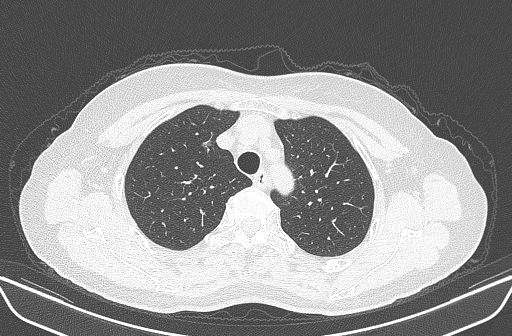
Chest CT, transverse slice, lung window.
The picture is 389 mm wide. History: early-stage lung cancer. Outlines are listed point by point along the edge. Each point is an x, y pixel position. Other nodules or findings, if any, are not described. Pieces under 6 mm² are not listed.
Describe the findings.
Nodule within the upper right lung, with aerated lung around it, anteriorly, about 13 x 7 mm in this plane. This is the known early-stage lung cancer.
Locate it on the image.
Its outline runs through 213,133 213,138 211,139 210,146 203,146 203,142 207,141 209,136 212,135.